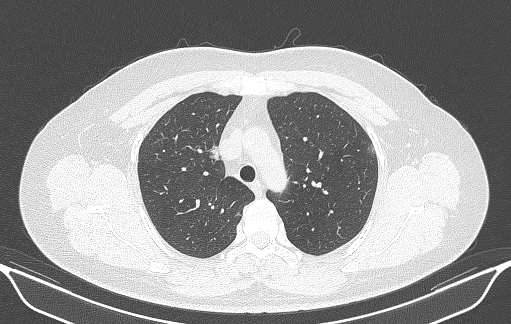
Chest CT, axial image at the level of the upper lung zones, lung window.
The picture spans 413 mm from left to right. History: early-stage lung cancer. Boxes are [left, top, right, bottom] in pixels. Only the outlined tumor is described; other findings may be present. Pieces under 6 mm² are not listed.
Findings: This slice shows a solid nodule within the upper right lung, about 1.3 x 1.0 cm. Position: [208, 146, 220, 161].
Summary: In keeping with the known early-stage lung cancer.